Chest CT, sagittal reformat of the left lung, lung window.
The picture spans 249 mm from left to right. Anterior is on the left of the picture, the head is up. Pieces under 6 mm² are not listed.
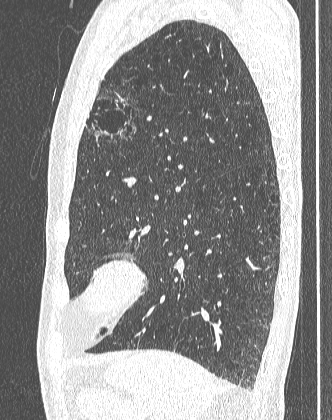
FINDINGS: This plane shows a mass within the left lung, toward the front, about 43 x 42 mm.
Conclusion: Concerning for primary lung cancer.